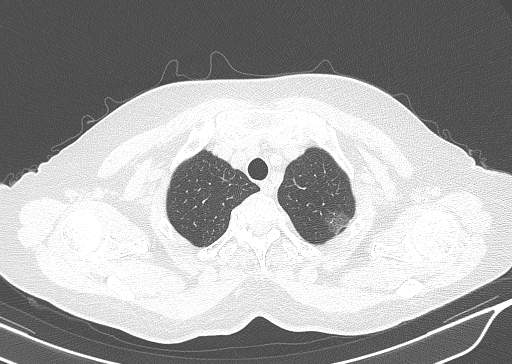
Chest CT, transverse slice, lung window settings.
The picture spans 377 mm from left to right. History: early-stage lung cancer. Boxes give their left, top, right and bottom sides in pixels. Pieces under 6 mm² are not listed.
This slice shows a ground-glass nodule in the upper left lung, about 19 by 16 mm. It lies within left=325, top=213, right=349, bottom=233. In keeping with the known early-stage lung cancer.